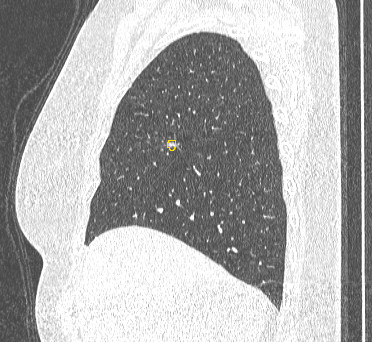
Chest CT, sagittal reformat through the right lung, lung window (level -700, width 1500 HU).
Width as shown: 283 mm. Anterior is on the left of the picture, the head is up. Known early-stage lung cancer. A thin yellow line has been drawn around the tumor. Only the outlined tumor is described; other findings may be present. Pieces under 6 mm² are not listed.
There is a nodule within the mid right lung, with aerated lung around it, measuring about 7 by 6 mm on this plane. This plane passes near the tumor's edge.